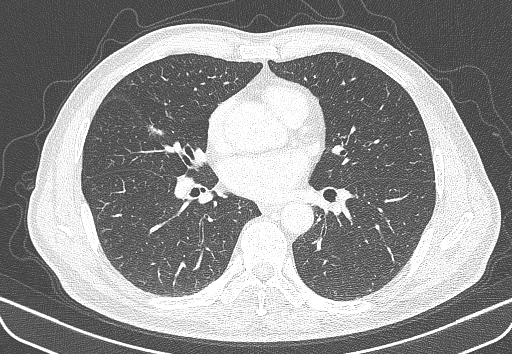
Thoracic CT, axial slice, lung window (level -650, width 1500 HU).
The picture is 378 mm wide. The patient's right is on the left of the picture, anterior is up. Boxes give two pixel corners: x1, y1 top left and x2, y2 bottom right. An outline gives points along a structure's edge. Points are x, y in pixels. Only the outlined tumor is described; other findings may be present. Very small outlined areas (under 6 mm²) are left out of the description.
Two separate areas of tumor are outlined on this slice. The tumor lies within the right lung, with aerated lung around it. Part 1 measures about 13 by 9 mm. Part 2 measures about 7 by 4 mm. This slice lies near the upper end of the tumor. Part 1. Its edge follows 147,125 156,125 157,127 159,127 158,128 161,131 163,131 158,136 156,135 152,136 148,131 149,126. Part 2. Location on the image: x1=165 y1=112 x2=173 y2=117.